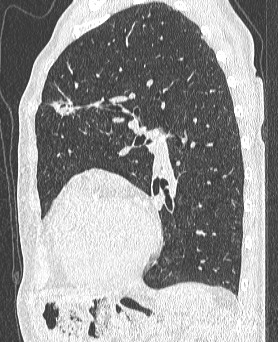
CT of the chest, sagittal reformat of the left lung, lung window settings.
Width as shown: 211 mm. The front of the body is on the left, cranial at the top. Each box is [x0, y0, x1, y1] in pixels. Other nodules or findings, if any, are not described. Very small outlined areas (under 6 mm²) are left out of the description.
There is a nodule in the left lung, surrounded by aerated lung, toward the front, measuring about 20 x 14 mm on this plane. Position: [51, 99, 74, 114]. Concerning for primary lung cancer.